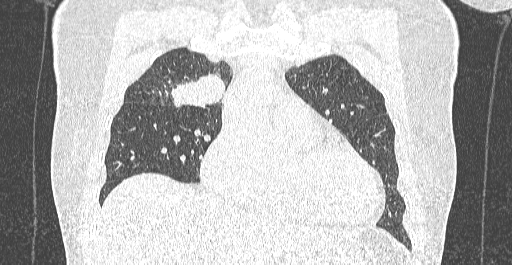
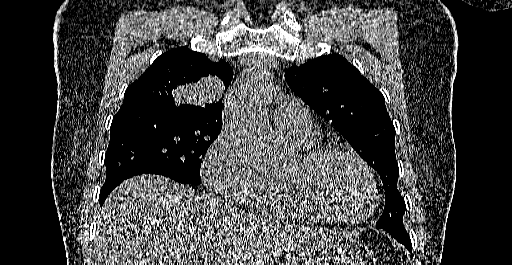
CT of the chest, coronal reformatted image, lung window, then mediastinal window.
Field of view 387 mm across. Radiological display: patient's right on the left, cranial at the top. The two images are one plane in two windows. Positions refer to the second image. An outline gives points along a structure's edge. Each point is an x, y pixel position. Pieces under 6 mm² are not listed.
Description: This plane shows a mass within the mid right lung, about 4.4 x 2.6 cm. It has a median CT number of about 35 HU. Outline: 209,73 217,77 220,75 224,89 228,86 228,94 222,94 220,100 213,104 210,102 204,107 192,104 178,106 177,102 174,104 171,94 173,89 186,82 196,82.
IMPRESSION: Suspicious for primary lung cancer.